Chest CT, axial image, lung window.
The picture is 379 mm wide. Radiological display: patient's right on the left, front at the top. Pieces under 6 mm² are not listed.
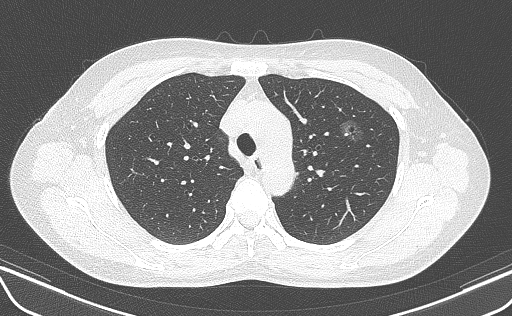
- Findings: There is a nodule within the upper left lung, with aerated lung around it, measuring about 19 x 13 mm on this slice.
- Impression: Concerning for primary lung cancer.